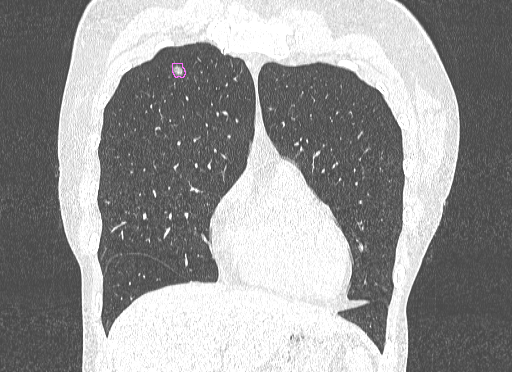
Chest CT, coronal reformatted image, lung window (level -700, width 1500 HU).
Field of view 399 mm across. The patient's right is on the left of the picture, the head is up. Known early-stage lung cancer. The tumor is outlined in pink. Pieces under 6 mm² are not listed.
Findings: Nodule within the upper right lung, with aerated lung around it, about 12 x 10 mm in this plane.
Conclusion: This is the known early-stage lung cancer.